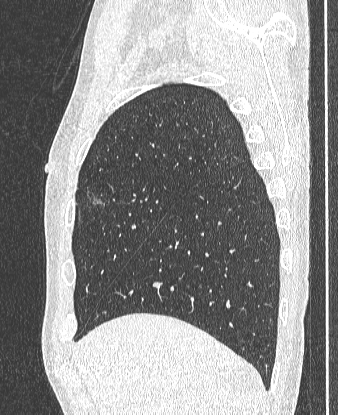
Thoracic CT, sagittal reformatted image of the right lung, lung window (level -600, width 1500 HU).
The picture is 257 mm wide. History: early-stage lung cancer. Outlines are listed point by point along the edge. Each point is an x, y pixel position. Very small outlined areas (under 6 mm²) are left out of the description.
A nodule is seen within the mid right lung, with aerated lung around it, toward the front; it measures about 15 by 10 mm here. Only the margin of the tumor lies in this plane. Its edge follows (93, 193) (97, 199) (106, 200) (107, 201) (106, 206) (104, 204) (102, 206) (100, 204) (92, 204) (91, 200).